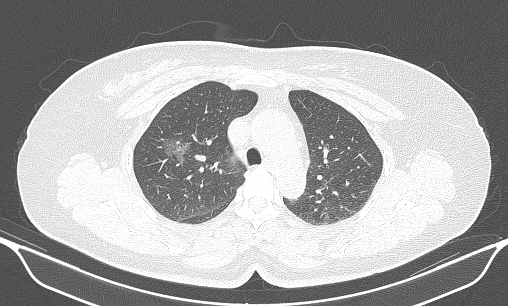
Thoracic CT, axial image through the upper lungs, lung window.
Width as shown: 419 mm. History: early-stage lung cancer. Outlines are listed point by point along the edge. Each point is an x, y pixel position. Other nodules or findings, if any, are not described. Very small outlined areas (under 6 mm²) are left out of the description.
This slice shows a nodule in the upper right lung, surrounded by aerated lung, about 2.4 x 2.3 cm. Its edge follows (180, 136) (183, 137) (184, 139) (188, 140) (190, 144) (189, 146) (190, 148) (187, 152) (185, 158) (181, 162) (178, 163) (174, 159) (170, 158) (168, 153) (164, 151) (163, 148) (166, 145) (164, 143) (168, 138) (170, 137) (175, 138). This is the known early-stage lung cancer.